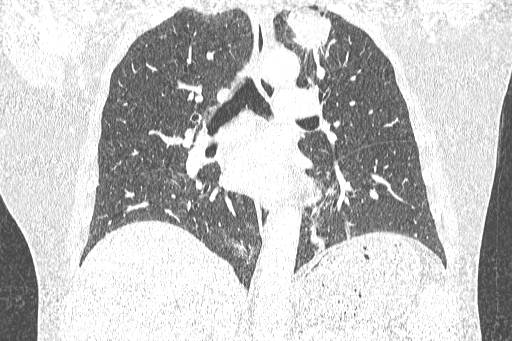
CT of the chest, coronal reformatted image, lung window settings.
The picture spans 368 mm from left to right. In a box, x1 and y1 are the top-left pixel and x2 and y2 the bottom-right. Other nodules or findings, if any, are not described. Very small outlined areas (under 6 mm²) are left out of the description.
Solid mass within the upper left lung, about 37 by 35 mm in this plane. Position: x1=288 y1=7 x2=331 y2=53. Suspicious for primary lung cancer.